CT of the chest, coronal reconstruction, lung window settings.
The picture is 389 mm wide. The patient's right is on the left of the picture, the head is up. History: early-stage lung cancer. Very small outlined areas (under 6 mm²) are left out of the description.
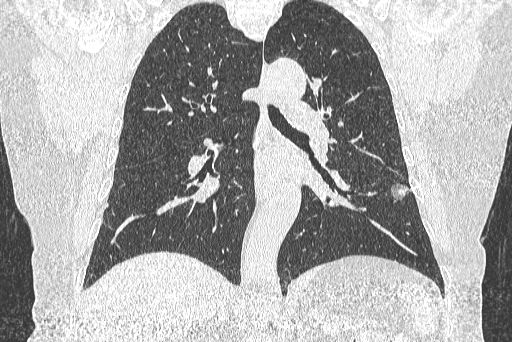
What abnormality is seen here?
There is a nodule in the left lung, measuring about 18 x 16 mm on this plane. This is the known early-stage lung cancer.